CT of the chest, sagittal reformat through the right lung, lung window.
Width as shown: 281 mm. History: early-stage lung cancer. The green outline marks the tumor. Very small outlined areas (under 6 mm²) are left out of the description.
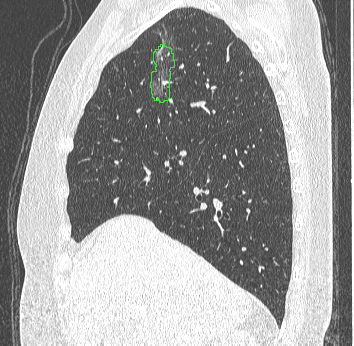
On this image: This plane shows a nodule in the upper right lung, surrounded by aerated lung, about 45 by 18 mm.
Summary: This is the known early-stage lung cancer.